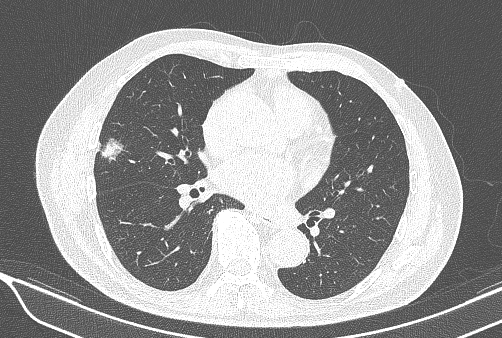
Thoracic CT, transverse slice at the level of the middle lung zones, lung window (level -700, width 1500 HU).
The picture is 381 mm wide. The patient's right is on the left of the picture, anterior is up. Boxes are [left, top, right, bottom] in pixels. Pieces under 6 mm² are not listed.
There is a nodule in the mid right lung, surrounded by aerated lung, measuring about 18 by 17 mm on this slice. It lies within [101, 137, 122, 159]. Suspicious for primary lung cancer.